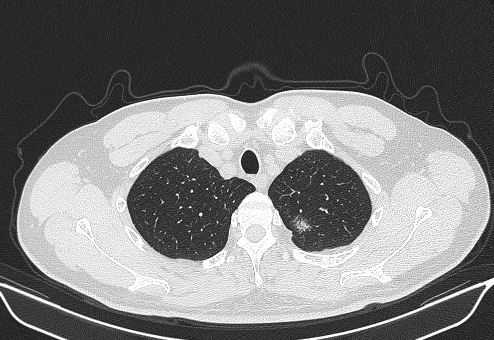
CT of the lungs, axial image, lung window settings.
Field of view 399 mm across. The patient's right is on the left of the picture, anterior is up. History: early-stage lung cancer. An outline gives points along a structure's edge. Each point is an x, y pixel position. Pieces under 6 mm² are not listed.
Nodule in the upper left lung, about 20 x 15 mm in this plane. Its edge follows 295,218 297,219 300,218 305,221 308,220 312,226 311,229 307,232 301,231 296,235 294,233 295,230 289,224 289,222. In keeping with the known early-stage lung cancer.